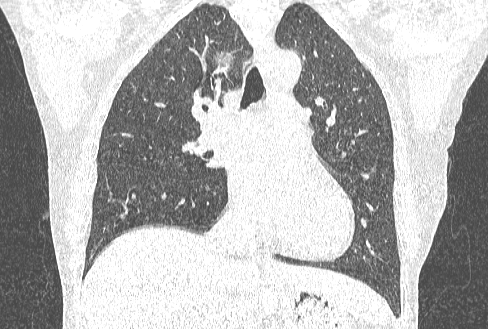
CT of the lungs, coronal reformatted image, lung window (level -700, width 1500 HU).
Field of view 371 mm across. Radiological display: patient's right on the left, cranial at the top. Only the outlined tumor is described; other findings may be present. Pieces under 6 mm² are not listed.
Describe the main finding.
Nodule in the upper right lung, about 22 by 19 mm in this plane. Primary lung cancer should be considered.